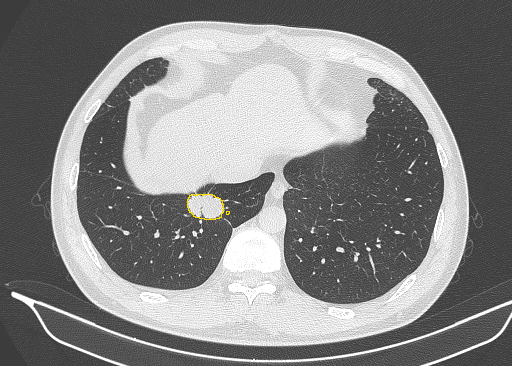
Thoracic CT, axial image at the level of the lower lung zones, lung window settings.
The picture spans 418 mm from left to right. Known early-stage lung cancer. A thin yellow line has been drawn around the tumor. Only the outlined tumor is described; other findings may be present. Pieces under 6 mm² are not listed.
This slice shows a solid mass within the lower right lung, about 30 x 23 mm. This is the known early-stage lung cancer.